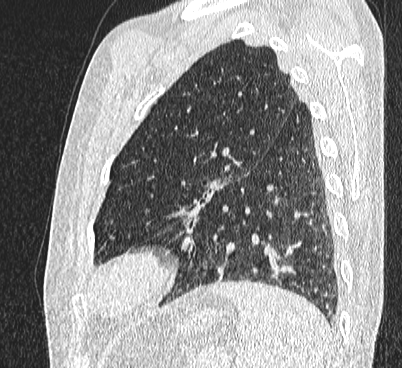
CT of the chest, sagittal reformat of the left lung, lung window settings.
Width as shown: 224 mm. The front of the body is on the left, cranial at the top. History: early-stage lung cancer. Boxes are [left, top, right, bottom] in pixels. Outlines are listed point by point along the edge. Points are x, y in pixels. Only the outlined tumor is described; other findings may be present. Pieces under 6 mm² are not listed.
FINDINGS: Two separate areas of tumor are outlined on this plane. The tumor lies in the left lung, surrounded by aerated lung. Part 1 measures about 18 x 9 mm. Part 2 measures about 4 by 4 mm. Part 1. Outline: 223,176 230,176 232,178 232,182 228,184 226,188 213,191 211,197 205,195 205,189 208,183 212,180 221,180. Part 2. It lies within [234, 178, 239, 182].
Impression: In keeping with the known early-stage lung cancer.